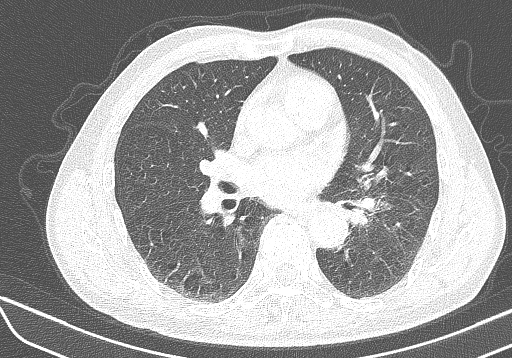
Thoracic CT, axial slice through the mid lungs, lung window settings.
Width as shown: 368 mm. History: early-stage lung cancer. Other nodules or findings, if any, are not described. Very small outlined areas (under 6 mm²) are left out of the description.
Description: This slice shows a lesion within the mid left lung, about 2.4 x 1.5 cm. This slice lies near the lower end of the tumor.